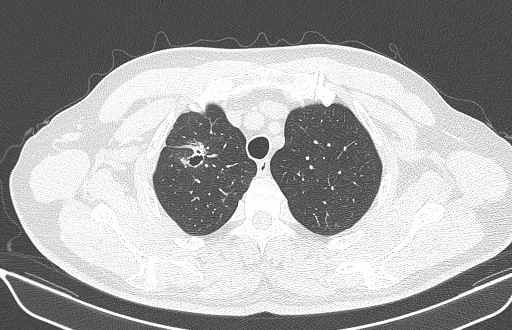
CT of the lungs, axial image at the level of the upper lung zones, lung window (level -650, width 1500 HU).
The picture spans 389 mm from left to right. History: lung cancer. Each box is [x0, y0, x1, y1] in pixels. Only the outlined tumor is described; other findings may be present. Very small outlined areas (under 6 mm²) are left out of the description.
- Findings: This slice shows a lesion in the upper right lung, surrounded by aerated lung, about 2.2 x 2.1 cm.
- Position: It lies within [181, 140, 207, 167].
- Impression: This is the known lung cancer.